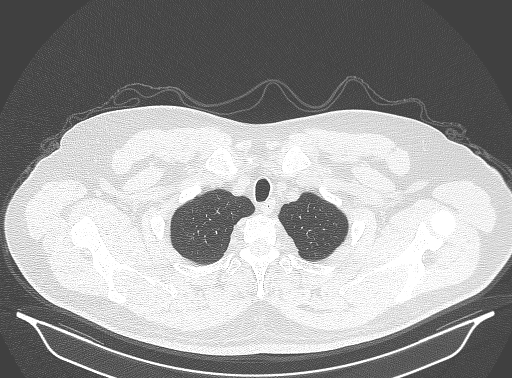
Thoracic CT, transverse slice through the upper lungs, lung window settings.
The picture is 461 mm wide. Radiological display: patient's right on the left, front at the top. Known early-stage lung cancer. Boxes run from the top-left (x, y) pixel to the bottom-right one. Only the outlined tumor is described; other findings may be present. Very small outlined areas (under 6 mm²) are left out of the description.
A nodule is seen in the upper right lung, surrounded by aerated lung; it measures about 7 by 5 mm here. This slice lies near the upper end of the tumor. Location on the image: (191, 234) to (197, 239).